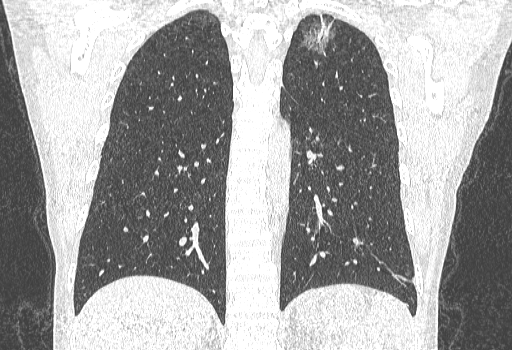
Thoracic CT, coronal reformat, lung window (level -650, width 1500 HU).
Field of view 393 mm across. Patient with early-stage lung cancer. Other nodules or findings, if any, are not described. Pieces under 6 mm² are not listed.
Description: A nodule is seen within the upper left lung, with aerated lung around it; it measures about 31 by 29 mm here.
Summary: In keeping with the known early-stage lung cancer.